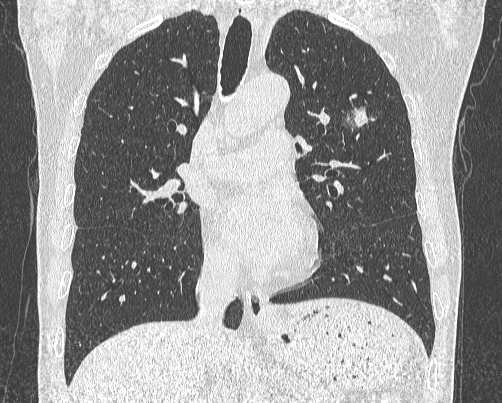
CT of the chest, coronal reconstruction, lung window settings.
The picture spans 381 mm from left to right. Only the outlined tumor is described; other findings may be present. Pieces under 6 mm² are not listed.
Nodule in the left lung, surrounded by aerated lung, about 23 by 20 mm in this plane. Suspicious for primary lung cancer.